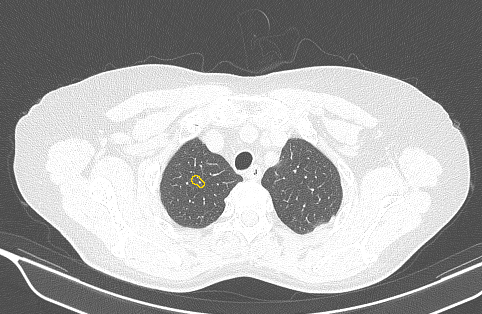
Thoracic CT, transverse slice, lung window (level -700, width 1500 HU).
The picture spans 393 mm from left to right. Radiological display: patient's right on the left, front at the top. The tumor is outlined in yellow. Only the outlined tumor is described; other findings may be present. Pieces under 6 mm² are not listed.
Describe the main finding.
Nodule within the upper right lung, with aerated lung around it, about 11 by 6 mm in this plane. Concerning for primary lung cancer.